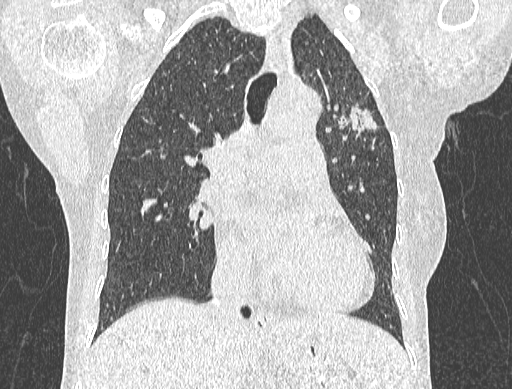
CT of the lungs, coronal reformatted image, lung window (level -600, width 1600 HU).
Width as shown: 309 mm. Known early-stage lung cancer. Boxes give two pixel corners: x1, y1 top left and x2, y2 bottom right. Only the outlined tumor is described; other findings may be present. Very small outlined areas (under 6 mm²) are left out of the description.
FINDINGS: A solid nodule is seen in the left lung, surrounded by aerated lung; it measures about 23 by 17 mm here. Location on the image: x1=339 y1=104 x2=376 y2=132.
Impression: In keeping with the known early-stage lung cancer.